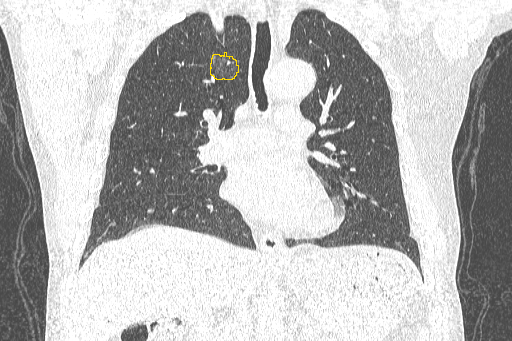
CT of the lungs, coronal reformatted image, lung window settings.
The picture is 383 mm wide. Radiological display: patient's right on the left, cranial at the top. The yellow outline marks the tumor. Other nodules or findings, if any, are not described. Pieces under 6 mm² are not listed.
Description: Pure ground-glass nodule in the upper right lung, about 22 by 20 mm in this plane.
Summary: Concerning for primary lung cancer.